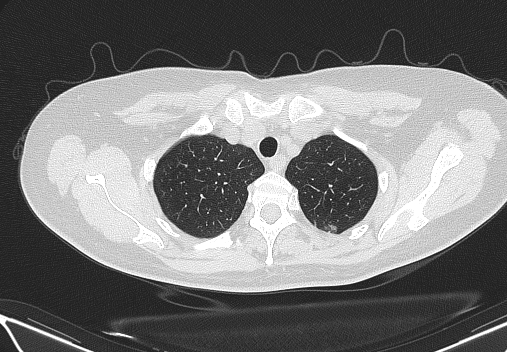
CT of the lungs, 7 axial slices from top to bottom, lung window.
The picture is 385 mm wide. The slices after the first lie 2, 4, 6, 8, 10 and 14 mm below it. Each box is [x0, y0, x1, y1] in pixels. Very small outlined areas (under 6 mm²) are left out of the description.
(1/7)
This slice shows a nodule in the upper left lung, about 15 by 9 mm.
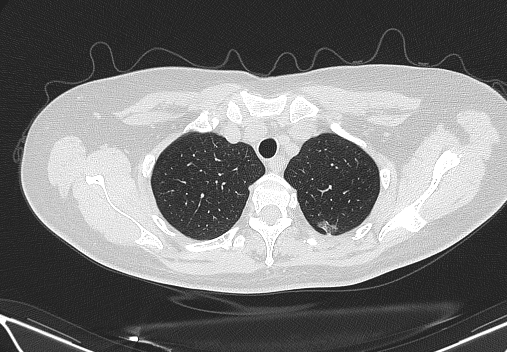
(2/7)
The nodule measures about 17 x 11 mm here.
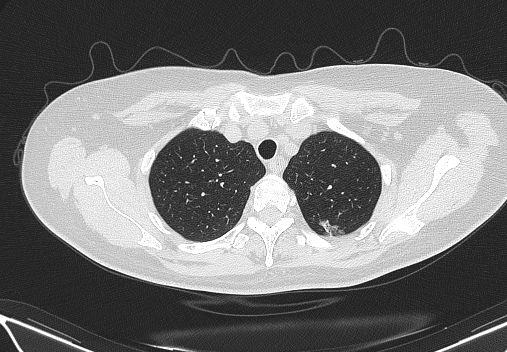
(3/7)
The nodule measures about 22 x 12 mm here.
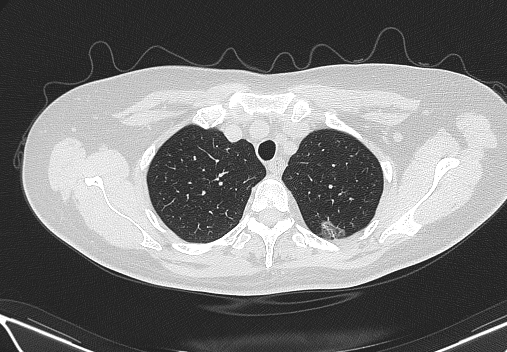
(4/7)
At this level it is about 21 by 13 mm.
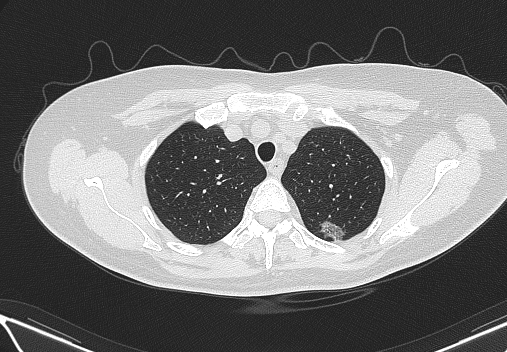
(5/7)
At this level it is about 2.1 x 1.6 cm.
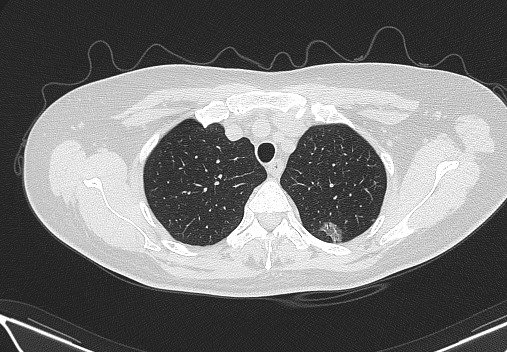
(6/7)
This slice shows a nodule in the upper left lung, toward the back, about 2.0 x 1.3 cm.
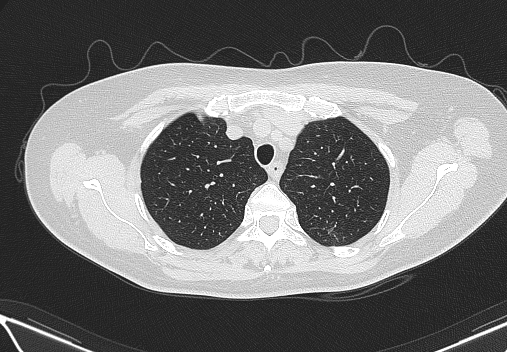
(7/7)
Nodule in the upper left lung, surrounded by aerated lung, toward the back, about 1.5 x 1.0 cm in this plane. Location on the image: [322, 223, 338, 239].
IMPRESSION: The nodule measures 21 x 16 mm at its widest and spans 19 mm craniocaudally. Primary lung cancer should be considered.